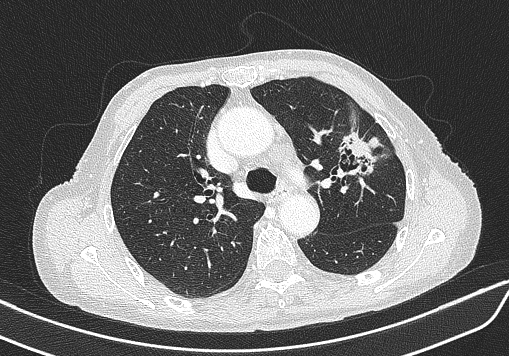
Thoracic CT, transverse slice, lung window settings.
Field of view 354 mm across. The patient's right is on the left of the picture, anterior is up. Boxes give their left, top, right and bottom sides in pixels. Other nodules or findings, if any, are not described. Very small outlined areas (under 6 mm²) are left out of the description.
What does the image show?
Mass in the left lung, surrounded by aerated lung, about 38 by 32 mm in this plane. Primary lung cancer should be considered.
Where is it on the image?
Position: left=336, top=132, right=380, bottom=177.